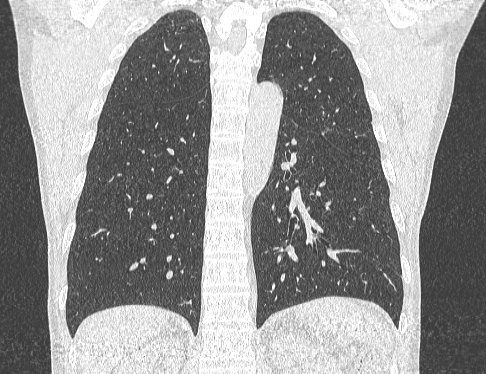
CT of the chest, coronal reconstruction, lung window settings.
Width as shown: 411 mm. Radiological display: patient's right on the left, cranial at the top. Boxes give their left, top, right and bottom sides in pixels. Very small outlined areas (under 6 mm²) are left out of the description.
Nodule in the mid left lung, surrounded by aerated lung, about 10 by 10 mm in this plane. Location on the image: left=320, top=123, right=330, bottom=133. Primary lung cancer should be considered.